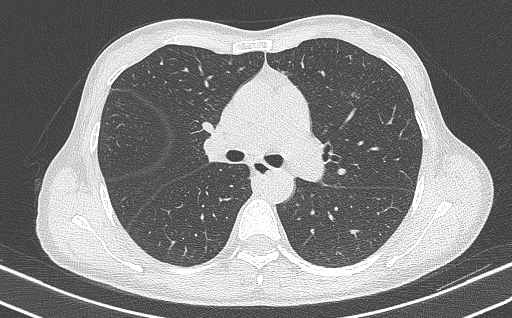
CT of the chest, axial image at the level of the middle lung zones, lung window (level -600, width 1600 HU).
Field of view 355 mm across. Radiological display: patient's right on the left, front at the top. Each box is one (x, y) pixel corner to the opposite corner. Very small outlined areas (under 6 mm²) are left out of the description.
Description: A nodule is seen in the mid left lung, surrounded by aerated lung, toward the front; it measures about 7 by 5 mm here. The tumor is larger on the slices above. It lies within (352, 93) to (359, 100).